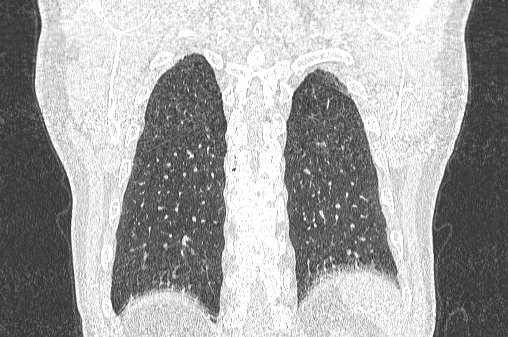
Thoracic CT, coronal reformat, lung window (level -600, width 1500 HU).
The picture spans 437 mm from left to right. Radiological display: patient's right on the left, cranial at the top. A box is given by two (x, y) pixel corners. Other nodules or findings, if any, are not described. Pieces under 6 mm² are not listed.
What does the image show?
There is a nodule within the mid right lung, with aerated lung around it, measuring about 15 x 8 mm on this plane. Only the margin of the tumor lies in this plane.
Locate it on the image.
Position: (201, 150)-(217, 157).